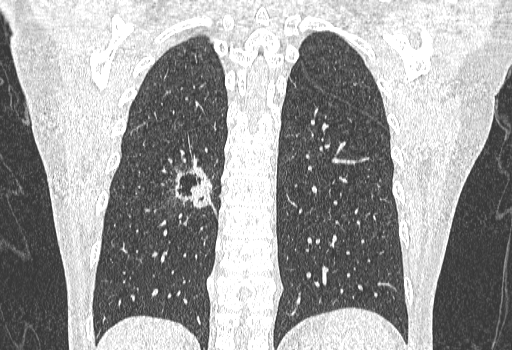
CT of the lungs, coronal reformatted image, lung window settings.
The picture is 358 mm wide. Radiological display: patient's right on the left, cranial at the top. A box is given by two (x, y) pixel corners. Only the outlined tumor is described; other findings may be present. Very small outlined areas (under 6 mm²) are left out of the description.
{"findings": "Nodule in the mid right lung, about 33 by 31 mm in this plane.", "position": "(172, 163)-(214, 209).", "impression": "Concerning for primary lung cancer."}